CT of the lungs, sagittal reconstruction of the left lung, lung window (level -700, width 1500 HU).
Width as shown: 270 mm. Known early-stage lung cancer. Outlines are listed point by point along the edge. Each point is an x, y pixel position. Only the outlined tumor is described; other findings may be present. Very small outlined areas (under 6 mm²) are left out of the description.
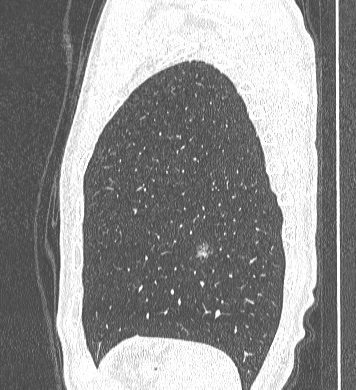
- Findings: A nodule is seen in the lower left lung, surrounded by aerated lung; it measures about 16 by 14 mm here.
- Position: (203, 241) (205, 241) (209, 246) (212, 246) (212, 256) (204, 258) (196, 257) (197, 246) (200, 245).
- Impression: This is the known early-stage lung cancer.